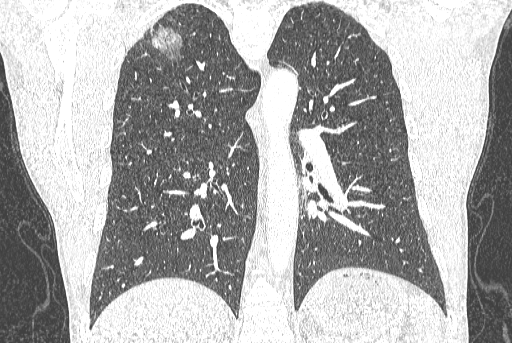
Thoracic CT, coronal reconstruction, lung window settings.
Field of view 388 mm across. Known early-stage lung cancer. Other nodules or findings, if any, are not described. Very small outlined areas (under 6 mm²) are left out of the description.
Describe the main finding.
A mass is seen in the upper right lung, surrounded by aerated lung; it measures about 3.2 x 2.3 cm here. In keeping with the known early-stage lung cancer.